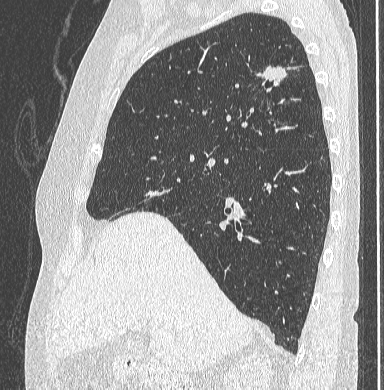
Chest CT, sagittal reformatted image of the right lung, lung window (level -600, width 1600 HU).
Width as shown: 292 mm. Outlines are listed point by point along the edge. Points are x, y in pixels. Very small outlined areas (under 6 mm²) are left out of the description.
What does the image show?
A solid nodule is seen in the upper right lung, surrounded by aerated lung, posteriorly; it measures about 26 x 18 mm here. Primary lung cancer should be considered.
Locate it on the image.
Its edge follows 269,64 283,64 283,67 286,70 286,78 284,78 283,81 279,85 274,86 273,89 261,89 261,83 263,82 261,72 264,68 267,68.